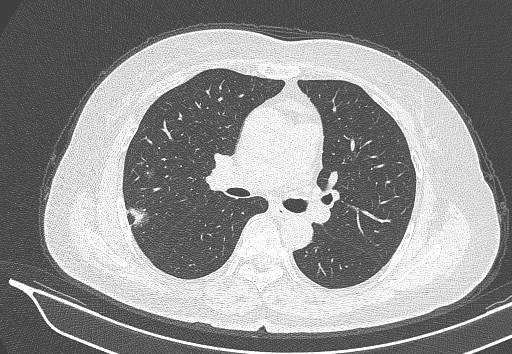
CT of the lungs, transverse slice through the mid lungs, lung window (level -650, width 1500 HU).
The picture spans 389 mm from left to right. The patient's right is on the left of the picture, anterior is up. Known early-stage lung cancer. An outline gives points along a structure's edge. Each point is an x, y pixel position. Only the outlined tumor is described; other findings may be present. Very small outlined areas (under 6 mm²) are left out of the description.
FINDINGS: This slice shows a nodule within the mid right lung, about 21 x 15 mm. Outline: 130,206 134,208 139,206 145,209 150,215 148,219 149,221 148,224 146,225 134,224 133,216 127,210 128,207.
Impression: In keeping with the known early-stage lung cancer.